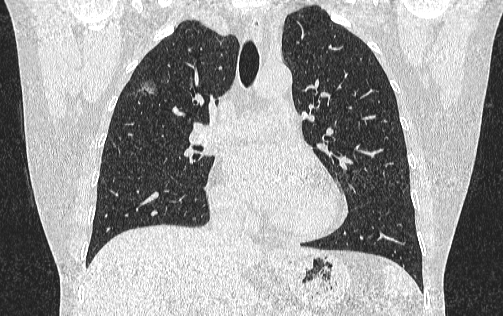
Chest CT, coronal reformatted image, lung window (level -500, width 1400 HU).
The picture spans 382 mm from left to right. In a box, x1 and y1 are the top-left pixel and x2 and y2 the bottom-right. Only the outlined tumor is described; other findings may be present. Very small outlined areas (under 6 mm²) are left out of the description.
On this image: Nodule in the right lung, surrounded by aerated lung, about 17 by 15 mm in this plane. Location on the image: x1=137 y1=80 x2=155 y2=96.
Summary: Suspicious for primary lung cancer.